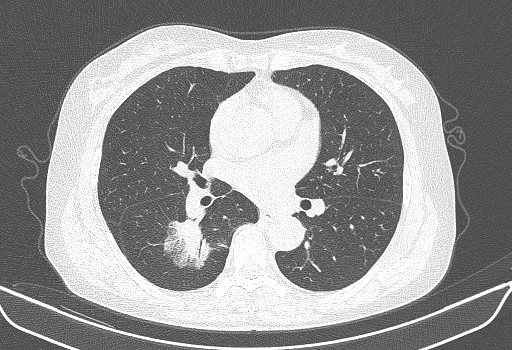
Thoracic CT, axial image, lung window settings.
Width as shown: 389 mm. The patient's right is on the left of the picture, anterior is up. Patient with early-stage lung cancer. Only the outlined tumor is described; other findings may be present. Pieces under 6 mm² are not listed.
Solid mass in the mid right lung, toward the back, about 4.5 x 3.5 cm in this plane. In keeping with the known early-stage lung cancer.